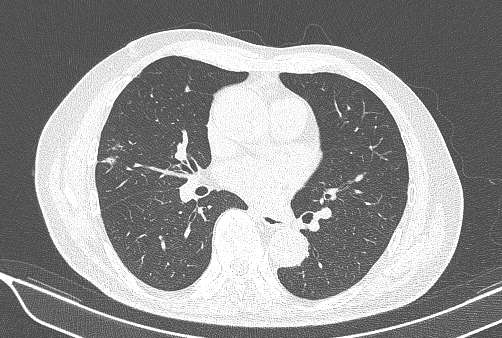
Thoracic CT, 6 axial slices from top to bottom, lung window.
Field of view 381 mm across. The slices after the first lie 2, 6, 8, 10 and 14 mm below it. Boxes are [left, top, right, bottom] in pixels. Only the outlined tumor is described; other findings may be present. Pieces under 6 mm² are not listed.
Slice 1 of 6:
There is a nodule within the mid right lung, with aerated lung around it, measuring about 9 by 5 mm on this slice. This slice lies near the upper end of the tumor. Location on the image: [105, 157, 116, 162].
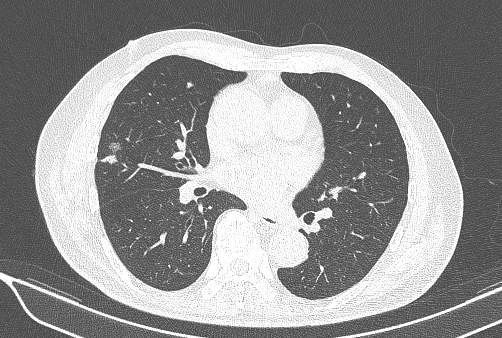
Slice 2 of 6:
At this level it is about 17 x 12 mm.
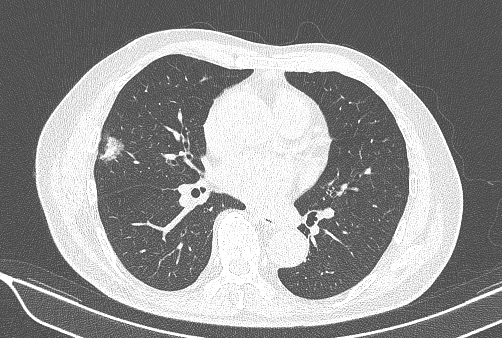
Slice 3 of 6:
The nodule measures about 20 by 17 mm here.
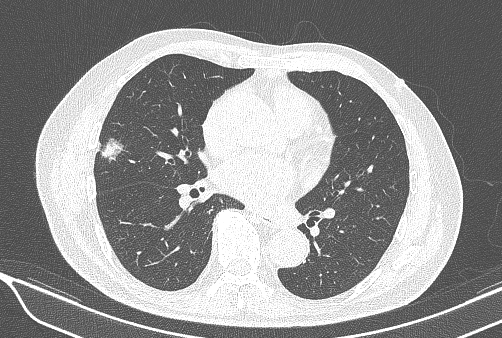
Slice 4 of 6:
At this level it is about 18 by 17 mm.
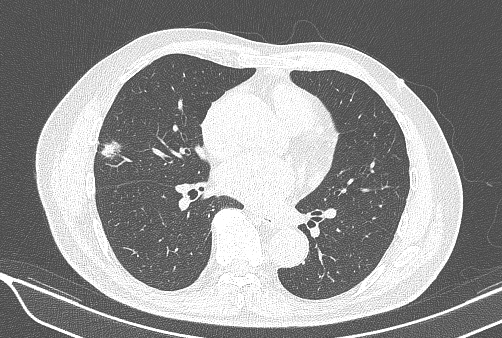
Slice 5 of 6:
A nodule is seen in the right lung, surrounded by aerated lung; it measures about 16 by 15 mm here.
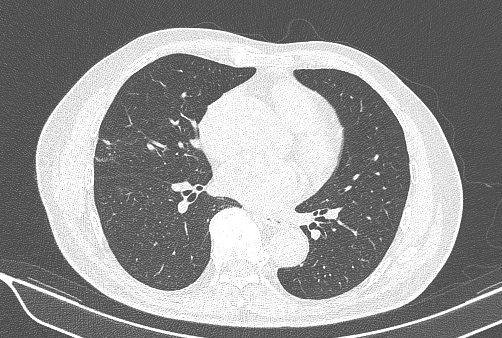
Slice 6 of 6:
At this level it is about 14 x 13 mm. Its bounding box is [105, 142, 121, 157].
IMPRESSION: The nodule measures 20 by 17 mm at its widest and spans 16 mm craniocaudally. Suspicious for primary lung cancer.